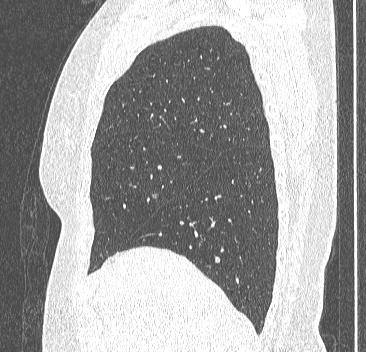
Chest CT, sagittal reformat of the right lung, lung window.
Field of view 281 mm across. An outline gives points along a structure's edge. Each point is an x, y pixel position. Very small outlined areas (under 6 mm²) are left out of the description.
A nodule is seen within the right lung, with aerated lung around it; it measures about 5 by 4 mm here. This plane passes near the tumor's edge. Its outline runs through 152,194 155,194 155,198 152,198.